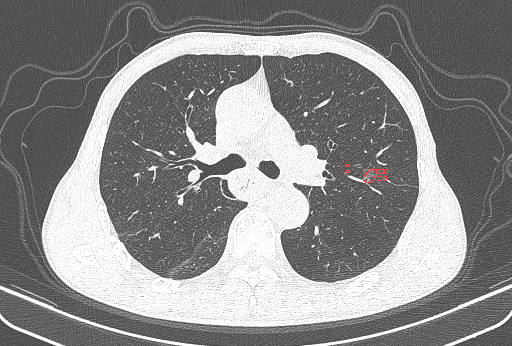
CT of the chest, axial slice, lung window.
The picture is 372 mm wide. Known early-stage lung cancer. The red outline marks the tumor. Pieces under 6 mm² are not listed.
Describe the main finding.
The outlined tumor is cut in two separate parts on this slice. The tumor lies in the mid left lung, surrounded by aerated lung. Part 1 measures about 11 by 7 mm. Part 2 measures about 4 by 3 mm. This slice lies near the lower end of the tumor.